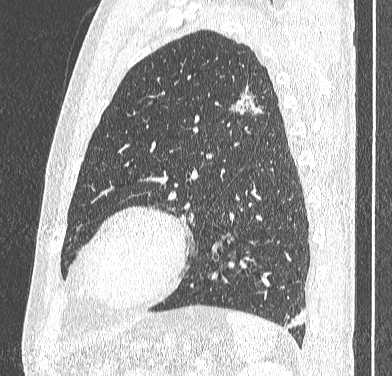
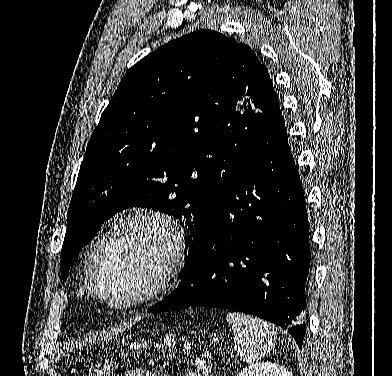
CT of the lungs, sagittal reformatted image through the left lung, shown in a lung window and a soft-tissue window.
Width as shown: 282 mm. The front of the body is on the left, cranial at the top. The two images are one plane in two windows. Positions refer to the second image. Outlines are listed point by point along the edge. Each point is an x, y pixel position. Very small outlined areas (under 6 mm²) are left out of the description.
On this image: There is a nodule in the left lung, surrounded by aerated lung, toward the back, measuring about 2.2 x 1.9 cm on this plane. Outline: 245,88 249,88 251,90 254,95 254,99 257,100 258,102 258,105 255,107 255,112 252,116 242,116 239,110 231,109 232,104 239,98.
IMPRESSION: Suspicious for primary lung cancer.